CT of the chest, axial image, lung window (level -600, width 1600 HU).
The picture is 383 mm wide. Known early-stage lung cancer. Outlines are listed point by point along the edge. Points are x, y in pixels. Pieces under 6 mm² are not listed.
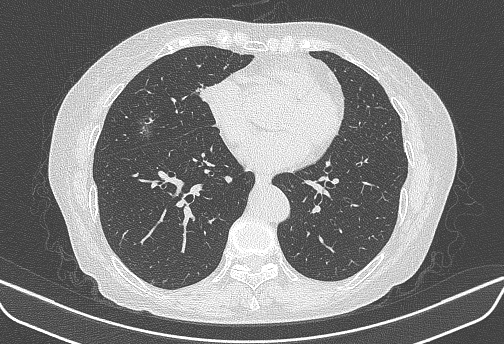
Description: There is a nodule in the right lung, surrounded by aerated lung, measuring about 19 by 14 mm on this slice. Outline: (144, 116) (148, 118) (152, 117) (154, 119) (151, 130) (152, 137) (148, 140) (143, 139) (139, 132) (139, 128) (141, 126) (140, 121) (142, 117).
Conclusion: This is the known early-stage lung cancer.